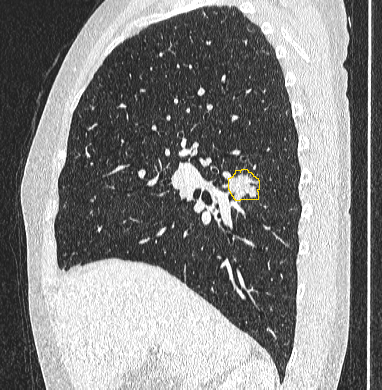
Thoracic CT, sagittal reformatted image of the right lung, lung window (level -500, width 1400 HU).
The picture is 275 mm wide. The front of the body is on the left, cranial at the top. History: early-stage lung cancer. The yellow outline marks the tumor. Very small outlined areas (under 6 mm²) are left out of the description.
FINDINGS: This plane shows a solid nodule within the mid right lung, toward the back, about 2.5 x 2.2 cm.
IMPRESSION: In keeping with the known early-stage lung cancer.